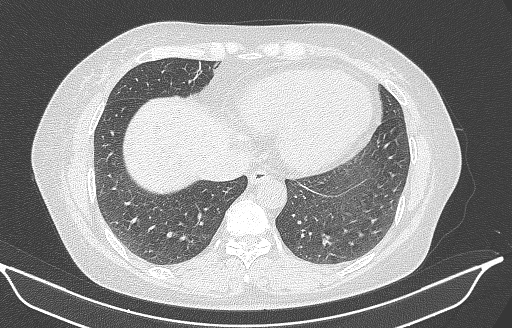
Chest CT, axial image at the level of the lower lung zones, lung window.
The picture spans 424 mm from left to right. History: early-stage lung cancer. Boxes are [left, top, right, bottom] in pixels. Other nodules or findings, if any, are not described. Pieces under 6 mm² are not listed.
There is a nodule within the lower right lung, with aerated lung around it, toward the back, measuring about 14 x 8 mm on this slice. Location on the image: [181, 232, 196, 240]. In keeping with the known early-stage lung cancer.